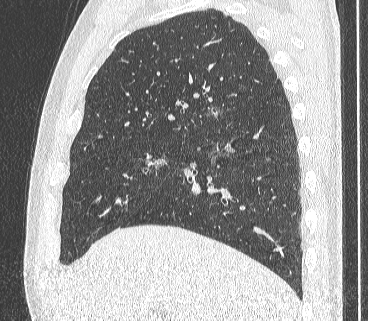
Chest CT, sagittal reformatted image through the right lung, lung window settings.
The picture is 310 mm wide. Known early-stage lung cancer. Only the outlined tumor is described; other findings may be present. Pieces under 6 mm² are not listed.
- Findings: This plane shows a nodule in the mid right lung, surrounded by aerated lung, about 17 x 13 mm.
- Impression: This is the known early-stage lung cancer.